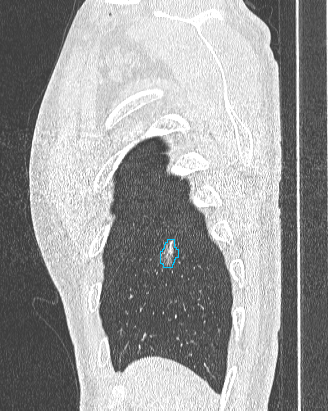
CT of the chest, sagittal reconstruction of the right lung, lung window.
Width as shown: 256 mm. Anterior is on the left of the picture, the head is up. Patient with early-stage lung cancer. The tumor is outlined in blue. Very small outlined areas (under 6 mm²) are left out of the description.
Description: There is a nodule in the lower right lung, surrounded by aerated lung, measuring about 2.2 x 1.4 cm on this plane.
Conclusion: In keeping with the known early-stage lung cancer.